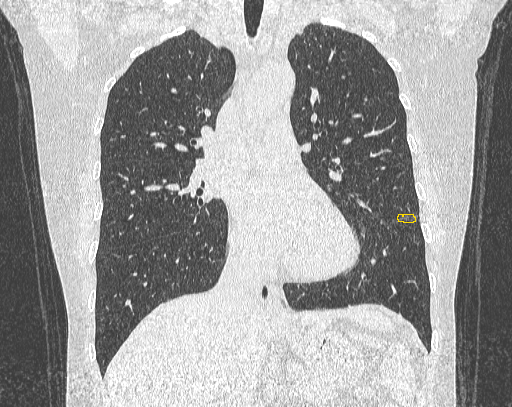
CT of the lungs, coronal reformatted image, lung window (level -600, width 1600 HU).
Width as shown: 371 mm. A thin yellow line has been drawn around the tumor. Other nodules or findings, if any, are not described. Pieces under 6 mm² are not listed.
On this image: This plane shows a nodule in the left lung, surrounded by aerated lung, about 12 x 6 mm. Only the margin of the tumor lies in this plane.